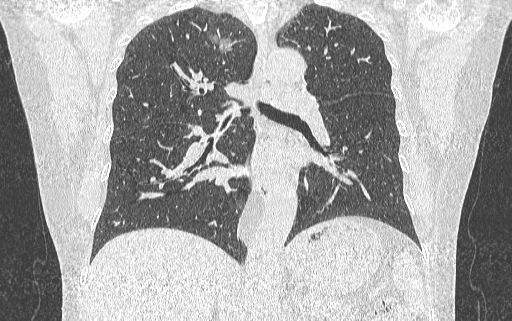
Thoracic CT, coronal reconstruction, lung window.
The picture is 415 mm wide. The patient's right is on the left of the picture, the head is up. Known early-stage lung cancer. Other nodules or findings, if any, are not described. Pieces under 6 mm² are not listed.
Findings: Nodule within the upper right lung, about 2.3 x 1.8 cm in this plane.
Summary: This is the known early-stage lung cancer.